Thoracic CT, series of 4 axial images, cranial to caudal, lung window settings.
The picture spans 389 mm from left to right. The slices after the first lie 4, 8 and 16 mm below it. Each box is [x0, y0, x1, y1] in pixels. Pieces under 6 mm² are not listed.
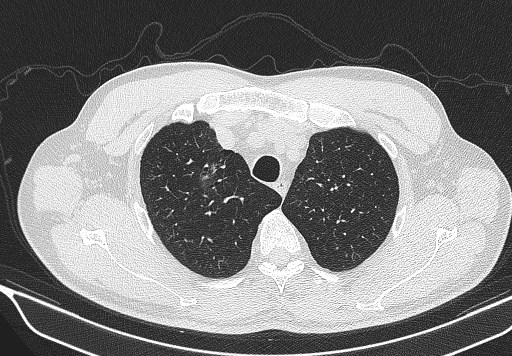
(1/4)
This slice shows a nodule in the upper right lung, surrounded by aerated lung, about 16 x 12 mm. It lies within [198, 168, 214, 183].
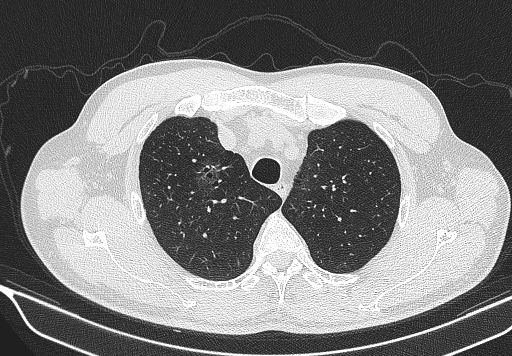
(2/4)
It measures about 18 by 16 mm on this slice. Location on the image: [196, 166, 218, 183].
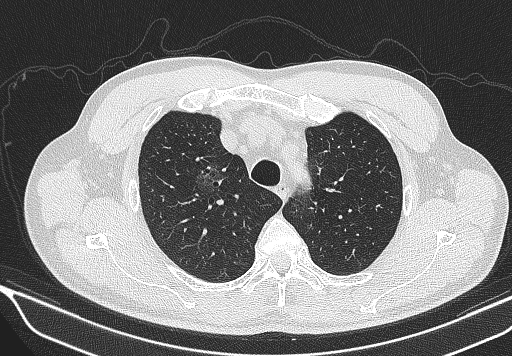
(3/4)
It measures about 21 by 17 mm on this slice. Its bounding box is [196, 166, 222, 187].
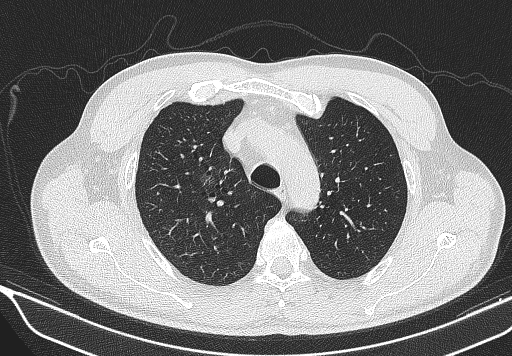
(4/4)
The nodule measures about 14 by 13 mm here. Its bounding box is [199, 166, 216, 181].
IMPRESSION: Ground-glass nodule measuring 21 x 17 mm on its widest slice and 23 mm from top to bottom, volume about 3.5 mL. Primary lung cancer should be considered.